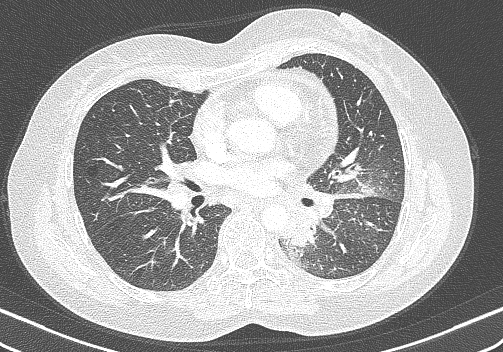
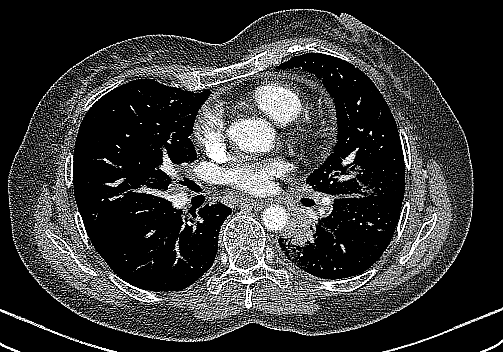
Thoracic CT, axial image, shown in a lung window and a soft-tissue window.
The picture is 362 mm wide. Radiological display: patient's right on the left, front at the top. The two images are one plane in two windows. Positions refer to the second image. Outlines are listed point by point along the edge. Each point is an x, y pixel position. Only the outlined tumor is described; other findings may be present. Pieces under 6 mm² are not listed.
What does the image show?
This slice shows a solid mass within the left lung, toward the back, about 3.3 x 2.5 cm. Primary lung cancer should be considered.
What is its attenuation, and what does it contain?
It has a median density of about 75 HU.
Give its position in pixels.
Outline: 298,208 304,210 309,208 313,209 316,212 318,222 315,232 316,234 315,239 312,237 307,237 304,240 304,245 294,249 287,245 284,242 283,238 287,231 287,226 291,219 292,212.